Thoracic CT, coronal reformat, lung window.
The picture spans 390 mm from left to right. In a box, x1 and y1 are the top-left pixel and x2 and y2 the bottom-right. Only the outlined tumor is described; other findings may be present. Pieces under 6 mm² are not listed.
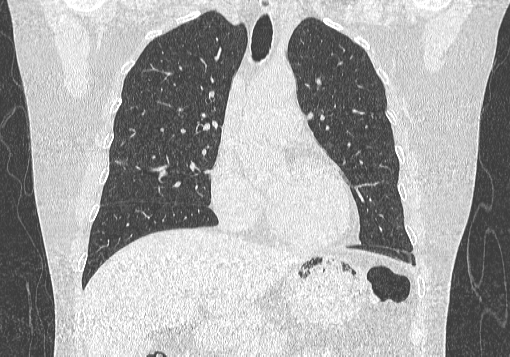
On this image: There is a nodule in the mid right lung, surrounded by aerated lung, measuring about 13 by 13 mm on this plane. It lies within x1=115 y1=157 x2=130 y2=171.
IMPRESSION: Primary lung cancer should be considered.